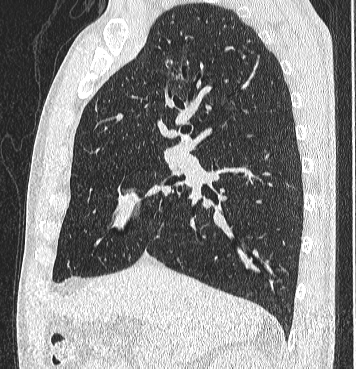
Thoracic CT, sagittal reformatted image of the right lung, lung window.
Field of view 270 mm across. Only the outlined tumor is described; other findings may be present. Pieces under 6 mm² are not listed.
On this image: A ground-glass nodule is seen in the upper right lung, surrounded by aerated lung; it measures about 20 x 16 mm here.
Impression: Primary lung cancer should be considered.